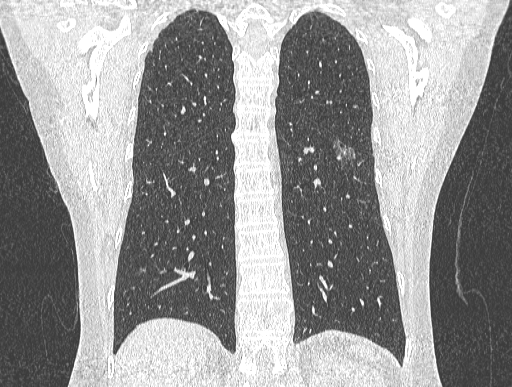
Chest CT, coronal reformatted image, lung window.
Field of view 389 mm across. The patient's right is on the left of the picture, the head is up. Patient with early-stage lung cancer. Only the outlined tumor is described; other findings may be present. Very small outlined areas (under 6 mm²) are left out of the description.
FINDINGS: Nodule within the mid left lung, with aerated lung around it, about 23 by 17 mm in this plane.
IMPRESSION: This is the known early-stage lung cancer.